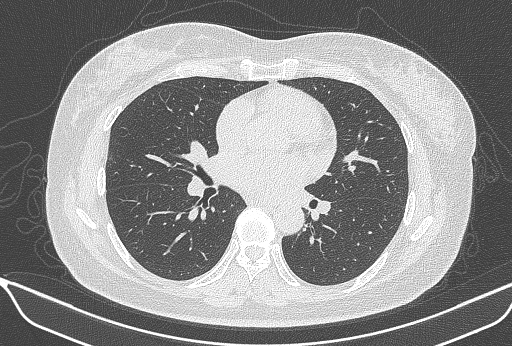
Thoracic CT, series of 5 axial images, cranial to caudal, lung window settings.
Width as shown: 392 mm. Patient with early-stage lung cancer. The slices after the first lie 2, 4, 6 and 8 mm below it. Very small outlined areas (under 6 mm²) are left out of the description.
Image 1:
This slice shows a nodule within the mid right lung, about 16 by 11 mm.
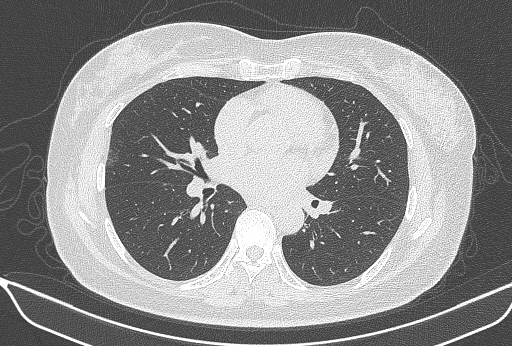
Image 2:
It measures about 17 x 11 mm on this slice.
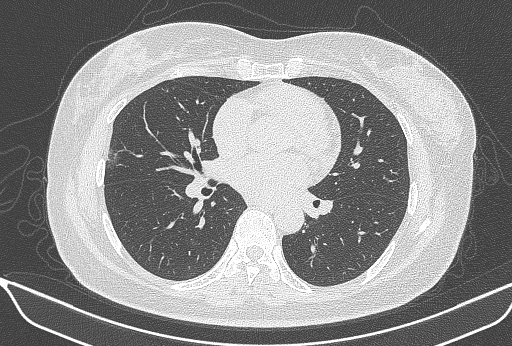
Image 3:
At this level it is about 17 x 12 mm.
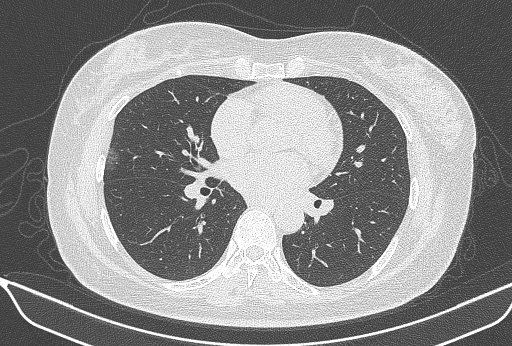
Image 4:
At this level it is about 17 by 11 mm.
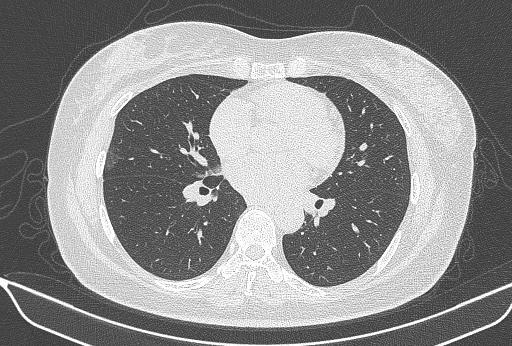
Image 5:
At this level it is about 16 x 10 mm.
Impression: Nodule measuring 17 by 12 mm on its widest slice and 12 mm from top to bottom, volume about 1.4 mL. This is the known early-stage lung cancer.